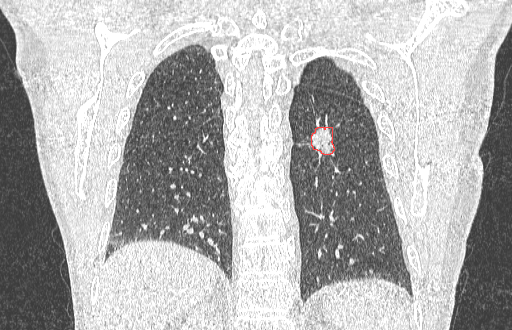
Chest CT, coronal reformatted image, lung window.
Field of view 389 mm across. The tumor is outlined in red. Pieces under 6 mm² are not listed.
On this image: There is a solid nodule in the mid left lung, surrounded by aerated lung, measuring about 2.2 x 2.0 cm on this plane.
IMPRESSION: Primary lung cancer should be considered.